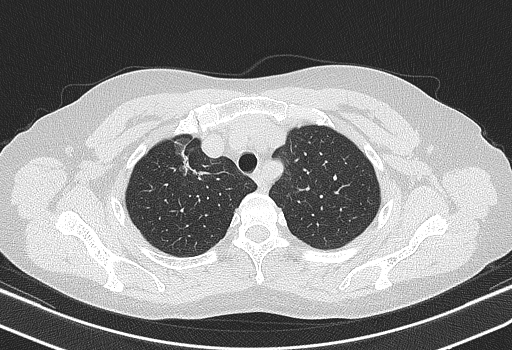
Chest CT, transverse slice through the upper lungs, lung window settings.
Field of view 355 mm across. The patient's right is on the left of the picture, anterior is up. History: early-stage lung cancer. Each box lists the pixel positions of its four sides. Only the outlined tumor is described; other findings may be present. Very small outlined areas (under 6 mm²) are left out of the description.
FINDINGS: There is a nodule within the upper right lung, toward the front, measuring about 2.8 x 1.3 cm on this slice. It lies within left=174, top=138, right=191, bottom=177.
Summary: This is the known early-stage lung cancer.